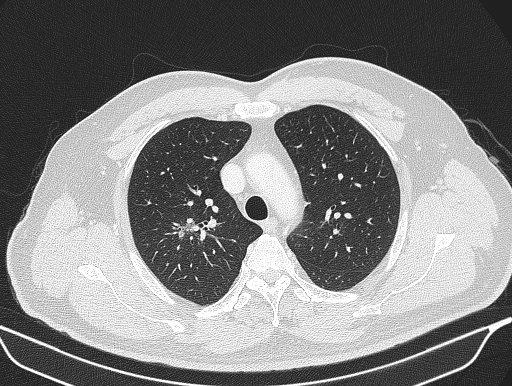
CT of the chest, axial image at the level of the upper lung zones, lung window.
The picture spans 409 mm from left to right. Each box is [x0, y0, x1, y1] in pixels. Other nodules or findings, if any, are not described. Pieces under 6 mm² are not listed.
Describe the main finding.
This slice shows a lesion within the upper right lung, with aerated lung around it, about 2.3 x 1.5 cm. Concerning for primary lung cancer.
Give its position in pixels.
Its bounding box is [173, 220, 200, 237].